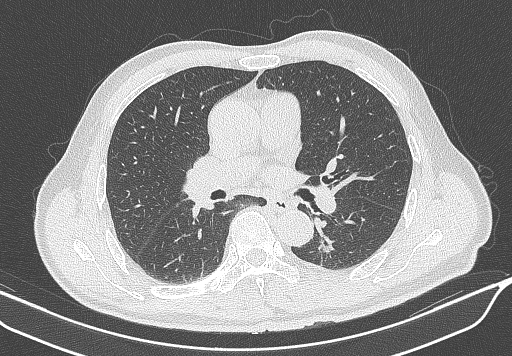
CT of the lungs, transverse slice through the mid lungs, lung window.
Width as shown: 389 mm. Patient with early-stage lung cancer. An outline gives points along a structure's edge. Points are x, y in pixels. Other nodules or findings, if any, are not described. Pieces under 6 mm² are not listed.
Description: The outlined tumor is cut in two separate parts on this slice. The tumor lies in the mid left lung, posteriorly. Part 1 measures about 9 x 6 mm. Part 2 measures about 5 x 3 mm. The tumor is larger on the slices above. Part 1. Outline: (327, 243) (330, 245) (330, 247) (328, 251) (325, 253) (322, 250). Part 2. Its edge follows (319, 252) (321, 254) (322, 253) (323, 255) (322, 256) (320, 254) (319, 255) (318, 254).